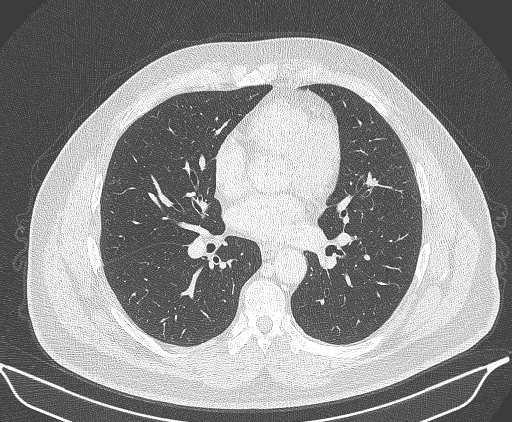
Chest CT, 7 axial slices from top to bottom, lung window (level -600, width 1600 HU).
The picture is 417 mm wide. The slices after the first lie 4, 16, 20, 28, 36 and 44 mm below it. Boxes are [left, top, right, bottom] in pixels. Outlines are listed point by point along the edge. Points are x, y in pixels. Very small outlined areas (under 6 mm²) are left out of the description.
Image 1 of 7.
There is a lesion in the mid left lung, surrounded by aerated lung, measuring about 2.0 x 1.0 cm on this slice. This slice lies near the upper end of the tumor. Location on the image: [380, 164, 403, 175].
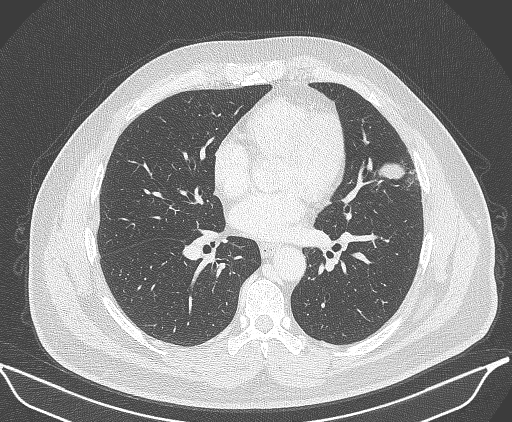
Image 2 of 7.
There is a mass in the mid left lung, measuring about 3.4 x 2.7 cm on this slice. Its bounding box is [375, 159, 415, 186].
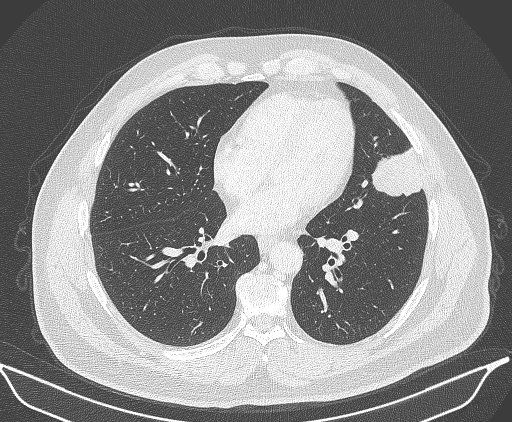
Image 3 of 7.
This slice shows a solid mass in the left lung, about 45 by 44 mm. Position: [370, 148, 423, 198].
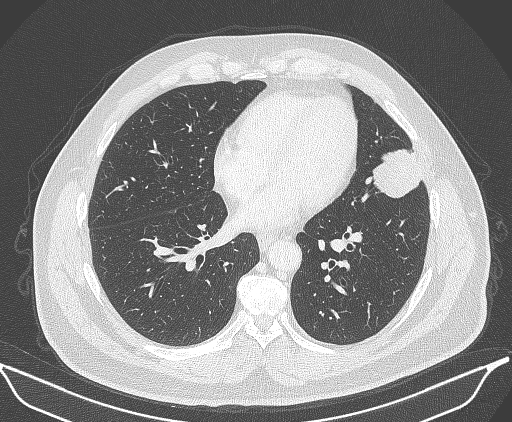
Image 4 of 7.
It measures about 47 x 40 mm on this slice. Location on the image: [372, 144, 422, 199].
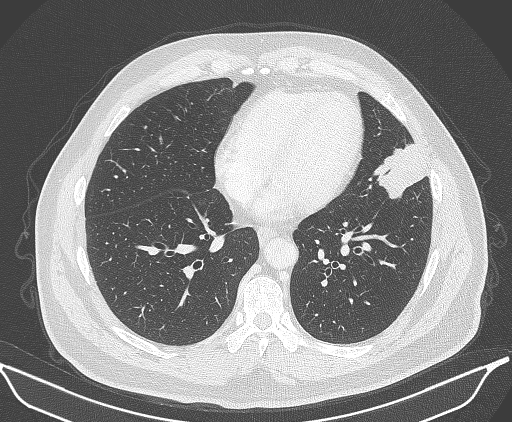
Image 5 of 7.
It measures about 46 by 42 mm on this slice. Location on the image: [374, 144, 426, 199].
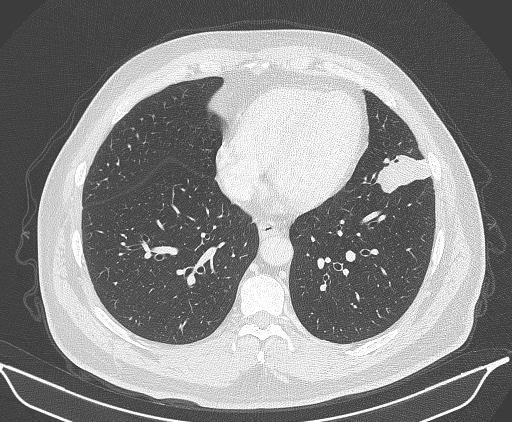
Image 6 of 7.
A solid mass is seen in the lower left lung; it measures about 4.7 x 3.2 cm here. Its outline runs through 411,148 416,149 419,153 418,158 424,160 430,167 430,174 416,181 401,183 385,193 376,182 379,173 384,169 384,161 386,160 388,165 391,160 394,160 396,164 400,155 403,155 404,160 407,158 406,153.
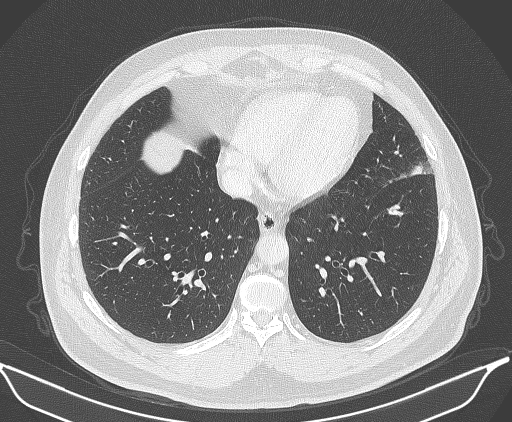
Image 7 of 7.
Lesion in the lower left lung, surrounded by aerated lung, about 10 by 6 mm in this plane. This slice lies near the lower end of the tumor. Location on the image: [414, 170, 425, 176].
Summary: The solid mass measures 45 x 44 mm at its widest and spans 47 mm craniocaudally. Suspicious for primary lung cancer.